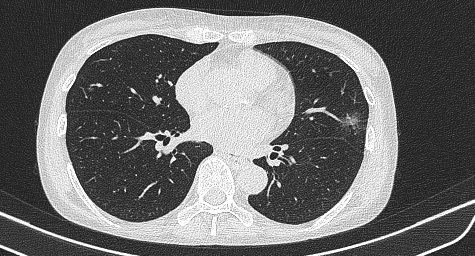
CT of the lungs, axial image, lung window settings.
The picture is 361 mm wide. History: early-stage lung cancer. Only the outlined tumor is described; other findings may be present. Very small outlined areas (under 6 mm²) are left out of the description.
On this image: A nodule is seen in the mid left lung, surrounded by aerated lung; it measures about 2.1 x 1.8 cm here.
Conclusion: This is the known early-stage lung cancer.